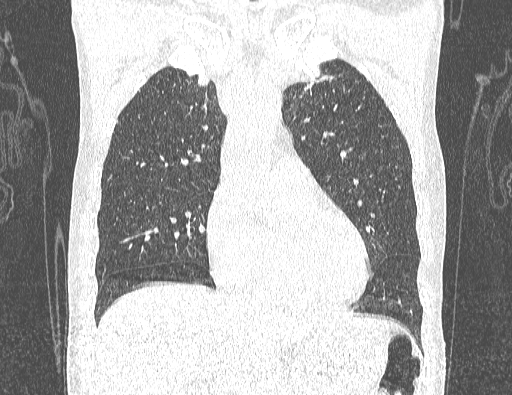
CT of the chest, coronal reformat, lung window (level -700, width 1500 HU).
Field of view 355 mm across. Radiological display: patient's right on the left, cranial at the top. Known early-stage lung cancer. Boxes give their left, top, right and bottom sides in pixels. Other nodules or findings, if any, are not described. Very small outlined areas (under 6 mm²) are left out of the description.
Description: Nodule within the upper left lung, about 20 by 10 mm in this plane. Location on the image: left=308, top=74, right=333, bottom=87.
Summary: In keeping with the known early-stage lung cancer.